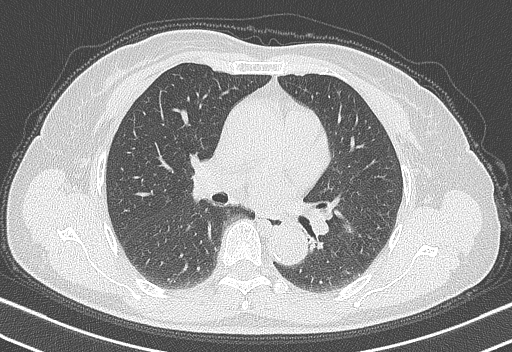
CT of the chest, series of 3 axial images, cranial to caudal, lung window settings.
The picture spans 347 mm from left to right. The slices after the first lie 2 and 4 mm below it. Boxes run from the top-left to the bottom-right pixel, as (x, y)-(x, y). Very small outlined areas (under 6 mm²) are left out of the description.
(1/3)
A nodule is seen in the mid left lung, surrounded by aerated lung, toward the back; it measures about 8 x 7 mm here. Its bounding box is (344, 222)-(353, 233).
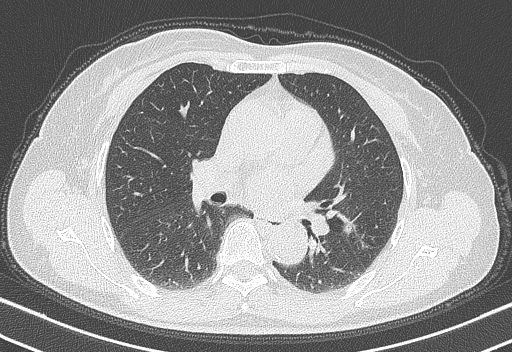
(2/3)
At this level it is about 12 by 9 mm. It lies within (343, 219)-(355, 235).
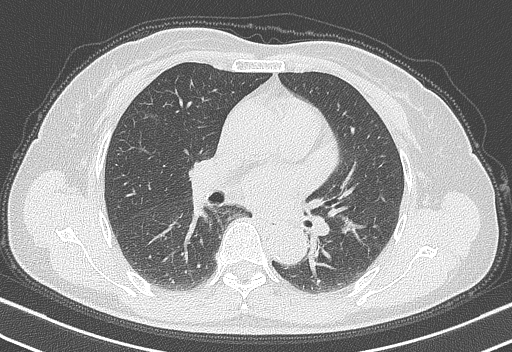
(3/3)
The solid nodule measures about 11 x 10 mm here. Position: (341, 219)-(356, 233).
IMPRESSION: The solid nodule measures 11 x 10 mm at its widest and spans 10 mm craniocaudally. Suspicious for primary lung cancer.